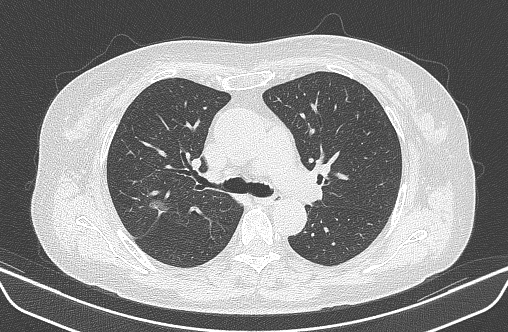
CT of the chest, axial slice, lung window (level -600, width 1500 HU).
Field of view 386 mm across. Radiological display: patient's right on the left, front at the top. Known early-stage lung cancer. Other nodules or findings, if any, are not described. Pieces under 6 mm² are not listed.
A nodule is seen within the right lung, with aerated lung around it; it measures about 16 by 12 mm here. In keeping with the known early-stage lung cancer.